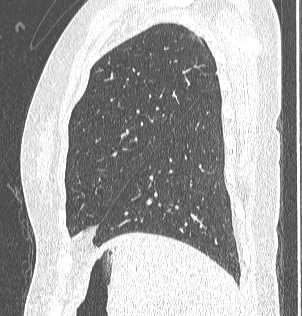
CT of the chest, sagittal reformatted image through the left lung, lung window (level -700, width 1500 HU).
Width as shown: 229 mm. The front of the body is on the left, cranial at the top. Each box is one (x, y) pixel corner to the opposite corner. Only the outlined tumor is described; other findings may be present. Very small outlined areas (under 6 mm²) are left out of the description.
Description: A nodule is seen within the upper left lung, toward the back; it measures about 8 by 7 mm here. Only the margin of the tumor lies in this plane. Location on the image: (190, 34) to (197, 40).